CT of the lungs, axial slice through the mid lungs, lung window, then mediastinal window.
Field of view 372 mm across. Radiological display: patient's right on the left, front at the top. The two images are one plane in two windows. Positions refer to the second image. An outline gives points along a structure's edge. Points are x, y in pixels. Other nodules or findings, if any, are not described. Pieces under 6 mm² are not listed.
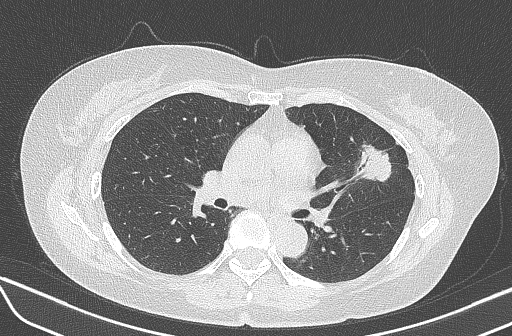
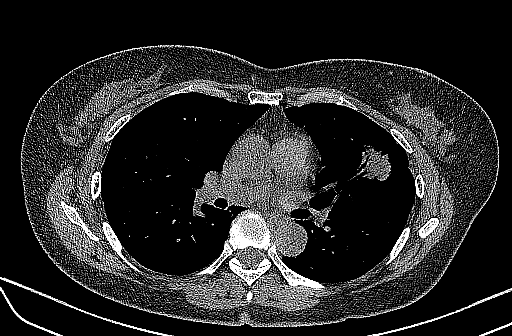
- Findings: There is a solid mass in the mid left lung, surrounded by aerated lung, measuring about 32 x 30 mm on this slice.
- Position: Its outline runs through (365, 145) (370, 145) (378, 149) (381, 149) (389, 154) (392, 160) (392, 170) (391, 175) (387, 178) (386, 182) (382, 181) (372, 182) (370, 179) (357, 178) (357, 174) (354, 171) (354, 166) (356, 161) (360, 158) (362, 154) (361, 153) (362, 148).
- Impression: Primary lung cancer should be considered.